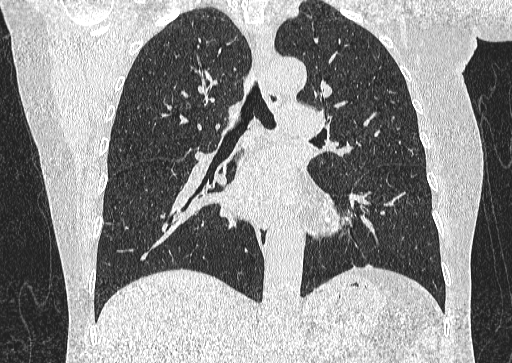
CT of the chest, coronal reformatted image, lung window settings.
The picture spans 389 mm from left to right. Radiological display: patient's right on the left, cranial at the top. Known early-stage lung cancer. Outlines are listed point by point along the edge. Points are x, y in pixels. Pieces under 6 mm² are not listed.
FINDINGS: This plane shows a nodule within the lower right lung, with aerated lung around it, about 10 by 6 mm. This plane passes near the tumor's edge. Its edge follows 121,209 124,209 125,211 123,215 125,219 124,221 122,221 121,218 119,217 118,212.